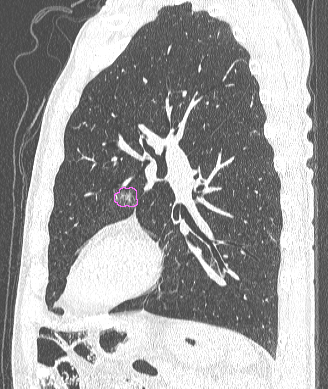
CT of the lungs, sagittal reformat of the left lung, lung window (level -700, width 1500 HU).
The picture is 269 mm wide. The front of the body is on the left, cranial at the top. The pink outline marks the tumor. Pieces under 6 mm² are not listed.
FINDINGS: There is a nodule within the mid left lung, with aerated lung around it, measuring about 19 by 17 mm on this plane.
Conclusion: Primary lung cancer should be considered.